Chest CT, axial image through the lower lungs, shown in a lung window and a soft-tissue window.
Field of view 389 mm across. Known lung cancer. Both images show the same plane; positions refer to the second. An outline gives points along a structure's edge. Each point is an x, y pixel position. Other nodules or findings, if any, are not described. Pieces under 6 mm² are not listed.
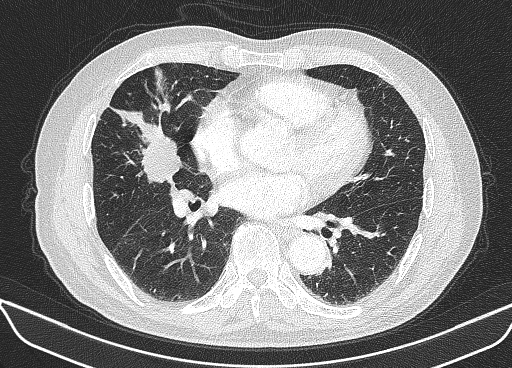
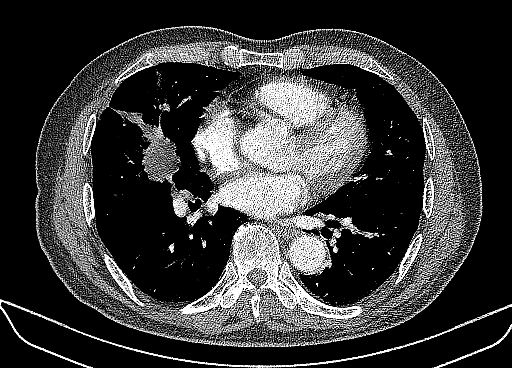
Findings: A solid mass is seen in the lower right lung, surrounded by aerated lung; it measures about 5.4 x 3.6 cm here. Its outline runs through 139,117 156,122 161,133 169,136 169,141 179,148 181,159 175,176 169,181 147,181 143,178 140,168 143,162 140,156 149,141 146,138 147,133 141,132 136,124.
IMPRESSION: In keeping with the known lung cancer.